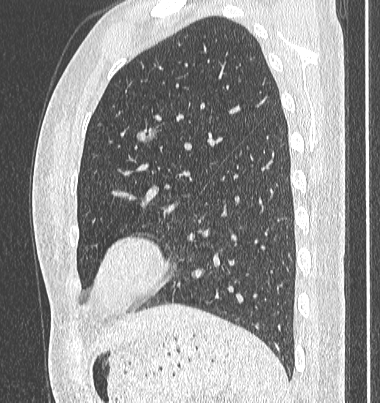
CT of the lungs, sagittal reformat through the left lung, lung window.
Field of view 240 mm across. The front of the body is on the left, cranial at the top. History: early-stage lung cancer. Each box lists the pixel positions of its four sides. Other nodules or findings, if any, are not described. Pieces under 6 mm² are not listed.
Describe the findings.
This plane shows a nodule in the left lung, surrounded by aerated lung, about 14 by 12 mm. This is the known early-stage lung cancer.
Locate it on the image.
Position: left=137, top=126, right=155, bottom=144.